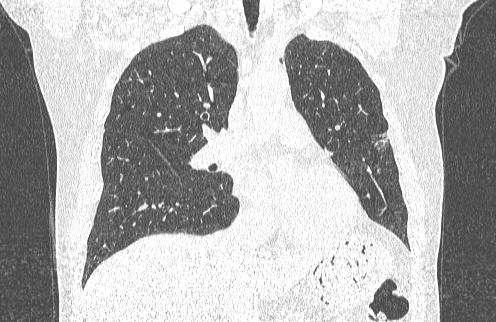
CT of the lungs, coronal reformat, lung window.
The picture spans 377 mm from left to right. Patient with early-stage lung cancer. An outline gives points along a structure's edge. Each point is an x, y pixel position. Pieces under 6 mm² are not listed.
There is a nodule within the mid left lung, measuring about 18 by 16 mm on this plane. Its outline runs through 379,132 387,132 388,136 387,149 384,150 376,149 371,140 371,134 377,134. This is the known early-stage lung cancer.